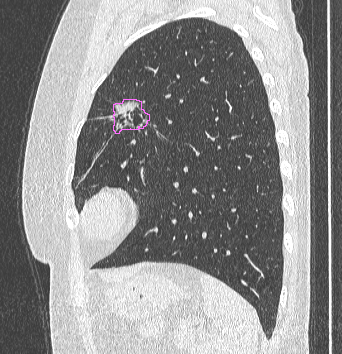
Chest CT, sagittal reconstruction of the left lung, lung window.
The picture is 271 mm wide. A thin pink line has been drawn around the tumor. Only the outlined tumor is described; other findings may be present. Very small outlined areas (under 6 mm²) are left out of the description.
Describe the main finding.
A mass is seen within the left lung, with aerated lung around it, anteriorly; it measures about 3.1 x 2.9 cm here. Primary lung cancer should be considered.